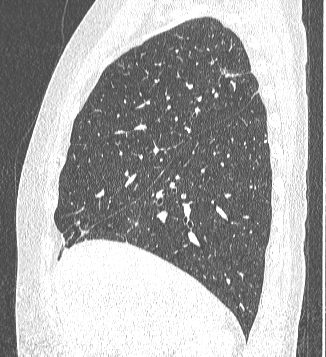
CT of the chest, sagittal reformatted image of the right lung, lung window.
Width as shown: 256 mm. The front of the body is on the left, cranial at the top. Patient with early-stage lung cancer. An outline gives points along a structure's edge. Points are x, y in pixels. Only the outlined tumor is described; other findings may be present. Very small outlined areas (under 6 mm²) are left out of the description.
Description: This plane shows a nodule within the lower right lung, with aerated lung around it, about 5 by 5 mm. This plane passes near the tumor's edge. Its outline runs through (133, 222) (137, 222) (137, 226) (133, 226).